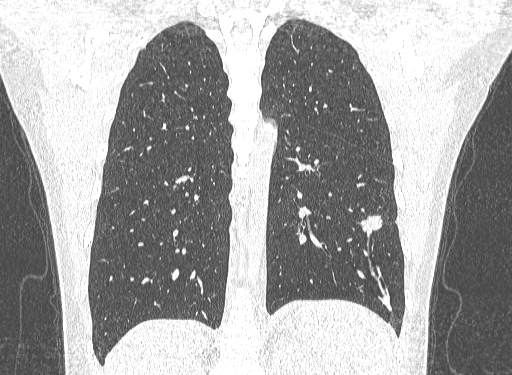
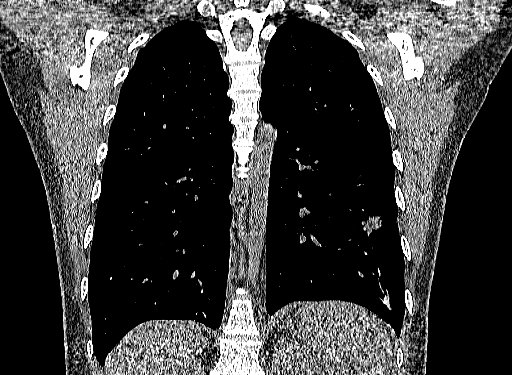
CT of the chest, coronal reformat, shown in a lung window and a soft-tissue window.
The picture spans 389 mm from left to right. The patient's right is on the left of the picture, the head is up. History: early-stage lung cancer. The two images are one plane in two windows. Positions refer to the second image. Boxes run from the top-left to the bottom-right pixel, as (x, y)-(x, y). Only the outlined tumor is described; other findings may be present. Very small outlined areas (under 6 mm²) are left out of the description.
There is a solid nodule within the left lung, with aerated lung around it, measuring about 18 x 15 mm on this plane. Position: (361, 213)-(383, 233). This is the known early-stage lung cancer.